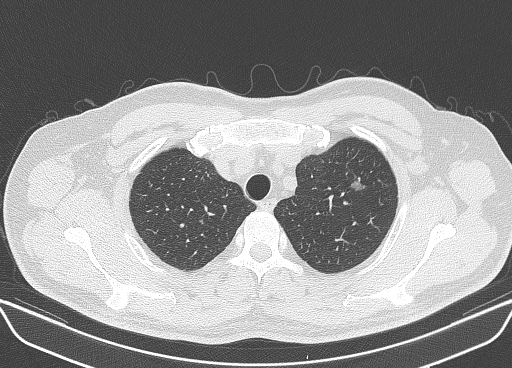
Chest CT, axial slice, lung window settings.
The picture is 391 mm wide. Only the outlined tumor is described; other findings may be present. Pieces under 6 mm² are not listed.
FINDINGS: This slice shows a nodule in the upper left lung, surrounded by aerated lung, about 16 by 12 mm.
Impression: Primary lung cancer should be considered.